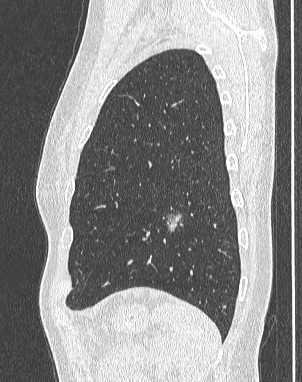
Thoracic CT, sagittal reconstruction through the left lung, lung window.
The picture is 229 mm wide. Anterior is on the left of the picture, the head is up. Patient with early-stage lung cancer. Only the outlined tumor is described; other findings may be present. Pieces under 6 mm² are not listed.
There is a nodule in the lower left lung, surrounded by aerated lung, measuring about 19 x 15 mm on this plane. This is the known early-stage lung cancer.